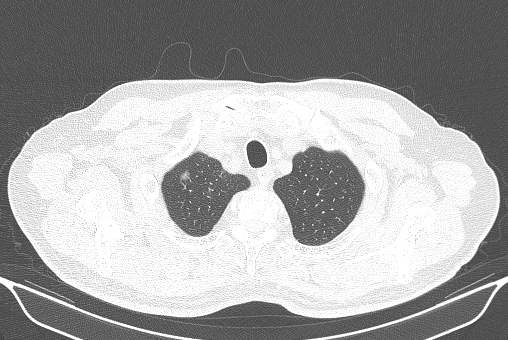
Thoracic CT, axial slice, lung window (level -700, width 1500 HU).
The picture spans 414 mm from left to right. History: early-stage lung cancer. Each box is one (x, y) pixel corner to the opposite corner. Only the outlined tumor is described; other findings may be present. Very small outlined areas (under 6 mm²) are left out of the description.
This slice shows a nodule in the upper right lung, surrounded by aerated lung, about 1.1 x 1.0 cm. It lies within (179, 171) to (190, 181). In keeping with the known early-stage lung cancer.